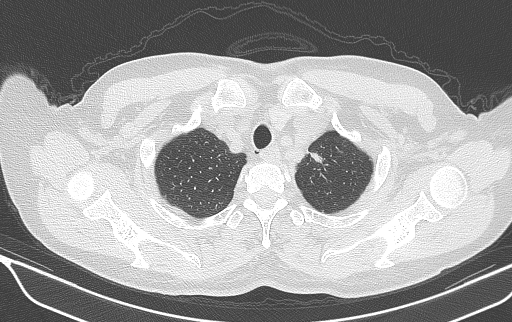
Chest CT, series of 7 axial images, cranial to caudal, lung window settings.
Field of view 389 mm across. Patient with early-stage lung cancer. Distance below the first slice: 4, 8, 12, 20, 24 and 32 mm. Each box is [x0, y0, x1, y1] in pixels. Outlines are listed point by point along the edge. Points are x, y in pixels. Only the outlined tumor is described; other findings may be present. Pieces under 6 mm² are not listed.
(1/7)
There is a lesion in the upper left lung, surrounded by aerated lung, measuring about 12 x 7 mm on this slice. The tumor is larger on the slices below. Its bounding box is [312, 151, 322, 164].
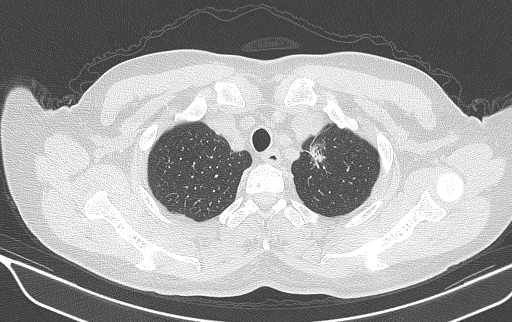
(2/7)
The lesion measures about 19 by 15 mm here.
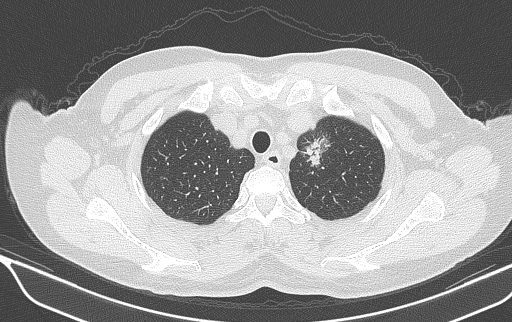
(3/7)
There is a lesion in the upper left lung, measuring about 26 by 18 mm on this slice.
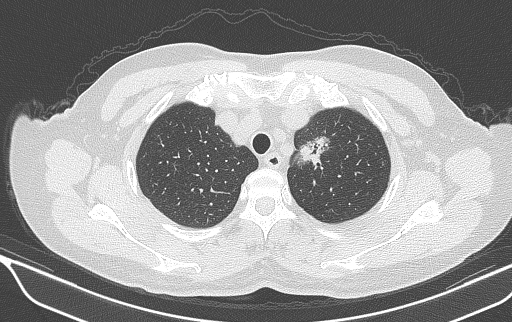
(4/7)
It measures about 31 by 22 mm on this slice.
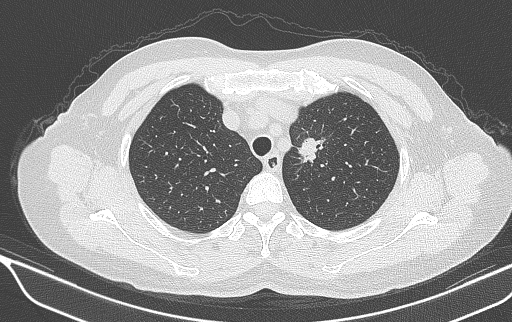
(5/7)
It measures about 22 by 16 mm on this slice.
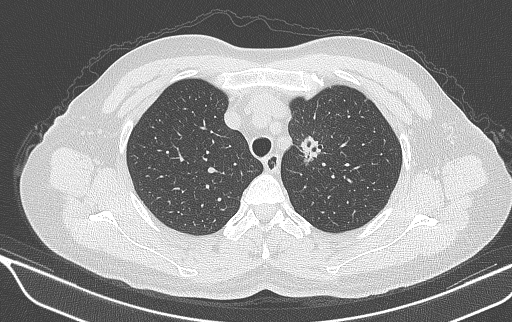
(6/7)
At this level it is about 20 by 18 mm.
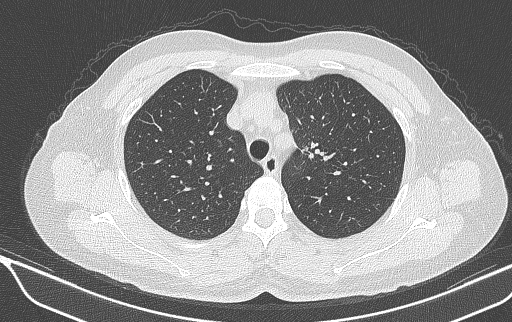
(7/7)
The outlined tumor is cut in two separate parts on this slice. The tumor lies in the upper left lung, surrounded by aerated lung. Part 1 measures about 12 by 6 mm. Part 2 measures about 6 x 6 mm. This slice lies near the lower end of the tumor. Part 1. Its edge follows 314,140 317,140 319,144 312,149 309,148 307,151 306,149. Part 2. Position: [308, 152, 314, 159].
Conclusion: Mass measuring 31 x 22 mm on its widest slice and 41 mm from top to bottom, volume about 7.6 mL. In keeping with the known early-stage lung cancer.